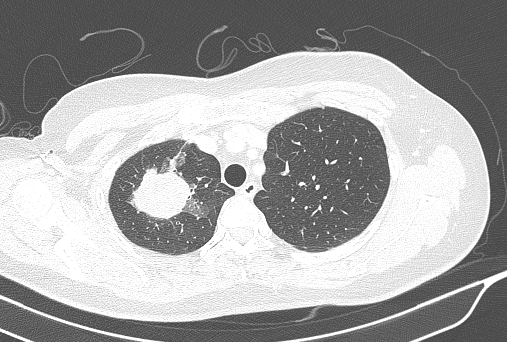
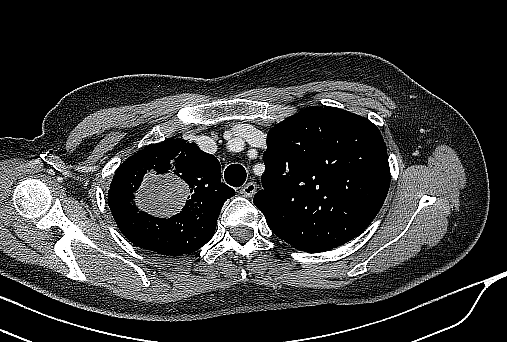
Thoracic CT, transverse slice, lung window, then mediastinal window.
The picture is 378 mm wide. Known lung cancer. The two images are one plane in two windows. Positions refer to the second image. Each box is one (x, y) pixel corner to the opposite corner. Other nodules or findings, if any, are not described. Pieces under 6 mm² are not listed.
There is a solid mass in the upper right lung, surrounded by aerated lung, measuring about 4.7 x 4.0 cm on this slice. It has a median CT number of about 40 HU. Its bounding box is (129, 168) to (191, 219). This is the known lung cancer.